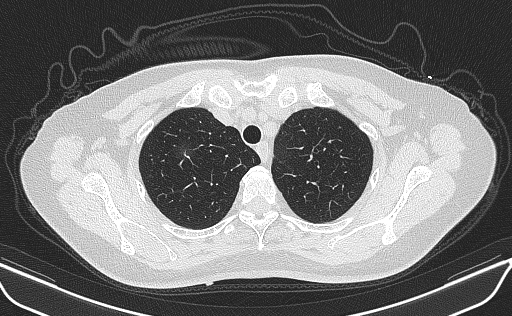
Thoracic CT, transverse slice, lung window (level -500, width 1400 HU).
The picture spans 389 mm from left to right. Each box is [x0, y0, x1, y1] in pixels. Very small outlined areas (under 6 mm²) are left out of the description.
FINDINGS: Nodule in the upper right lung, surrounded by aerated lung, about 8 by 6 mm in this plane. This slice lies near the upper end of the tumor. Location on the image: [182, 148, 188, 157].